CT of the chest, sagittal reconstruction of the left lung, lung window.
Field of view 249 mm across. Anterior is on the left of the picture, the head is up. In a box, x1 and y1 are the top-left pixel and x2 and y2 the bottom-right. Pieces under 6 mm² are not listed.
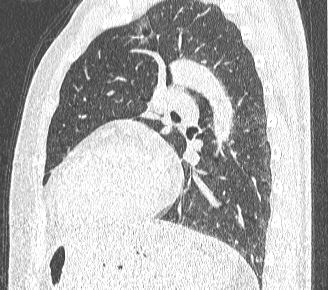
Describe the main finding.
This plane shows a nodule within the upper left lung, with aerated lung around it, about 2.4 x 1.8 cm. Suspicious for primary lung cancer.
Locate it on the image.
It lies within x1=134 y1=14 x2=159 y2=42.